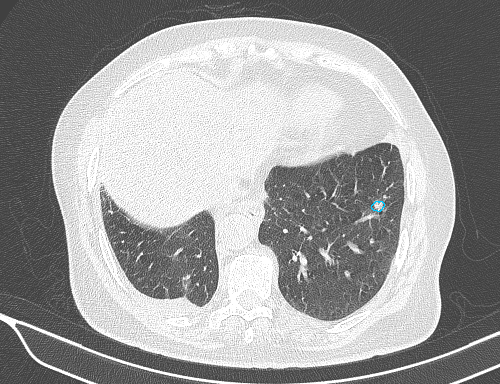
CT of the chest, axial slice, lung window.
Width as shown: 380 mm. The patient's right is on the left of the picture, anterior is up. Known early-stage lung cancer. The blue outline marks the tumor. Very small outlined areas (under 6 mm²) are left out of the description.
{"findings": "There is a nodule in the lower left lung, surrounded by aerated lung, measuring about 9 x 7 mm on this slice. The tumor is larger on the slices above."}